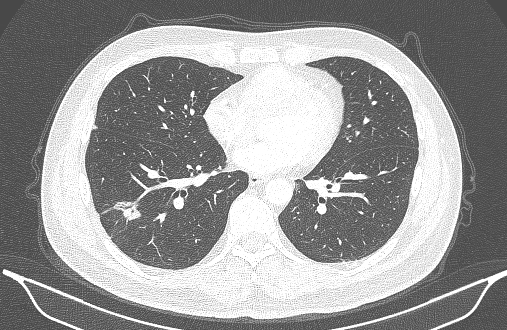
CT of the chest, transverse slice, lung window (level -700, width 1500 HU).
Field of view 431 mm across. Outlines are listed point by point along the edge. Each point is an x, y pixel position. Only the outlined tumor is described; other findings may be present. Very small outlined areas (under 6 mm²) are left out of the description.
FINDINGS: A solid nodule is seen in the right lung, surrounded by aerated lung, posteriorly; it measures about 26 x 16 mm here. Its edge follows 129,201 133,202 137,205 137,210 141,214 140,219 133,221 129,218 125,218 123,213 120,213 116,210 115,207 116,203 128,202.
Summary: Suspicious for primary lung cancer.